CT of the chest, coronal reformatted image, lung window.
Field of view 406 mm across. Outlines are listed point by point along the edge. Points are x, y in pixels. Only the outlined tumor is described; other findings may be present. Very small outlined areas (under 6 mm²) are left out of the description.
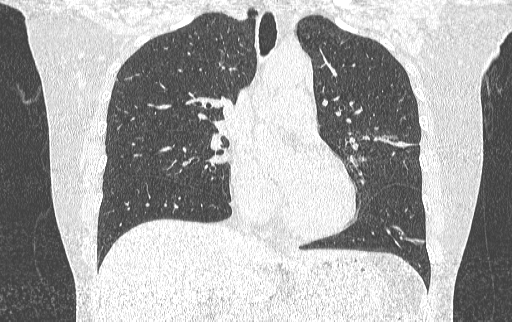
On this image: This plane shows a lesion within the mid left lung, with aerated lung around it, about 17 by 9 mm. This plane passes near the tumor's edge. Its outline runs through 378,134 380,135 396,134 397,138 396,139 392,138 389,140 388,143 385,143 381,142 380,137 377,136.